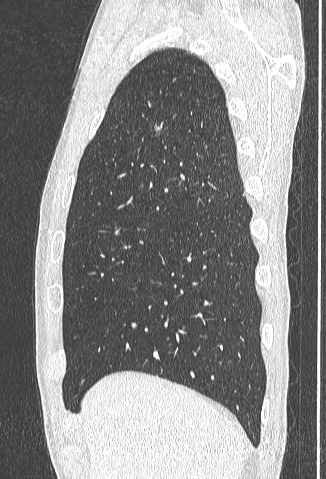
Thoracic CT, sagittal reconstruction through the right lung, lung window (level -600, width 1600 HU).
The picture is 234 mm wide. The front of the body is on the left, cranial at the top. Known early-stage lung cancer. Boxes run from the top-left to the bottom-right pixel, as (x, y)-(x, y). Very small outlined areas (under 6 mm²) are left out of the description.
This plane shows a nodule within the upper right lung, with aerated lung around it, about 7 x 5 mm. Only the margin of the tumor lies in this plane. Its bounding box is (155, 122)-(160, 131).